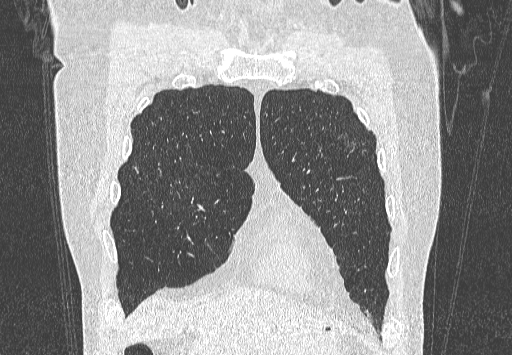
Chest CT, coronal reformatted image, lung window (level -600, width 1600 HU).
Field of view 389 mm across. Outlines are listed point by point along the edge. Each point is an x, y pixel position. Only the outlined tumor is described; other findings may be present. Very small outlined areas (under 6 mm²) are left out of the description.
There is a nodule within the mid left lung, with aerated lung around it, measuring about 9 by 7 mm on this plane. This plane passes near the tumor's edge. Its edge follows 346,141 355,141 356,145 353,148 351,148 350,146 348,148 345,145.